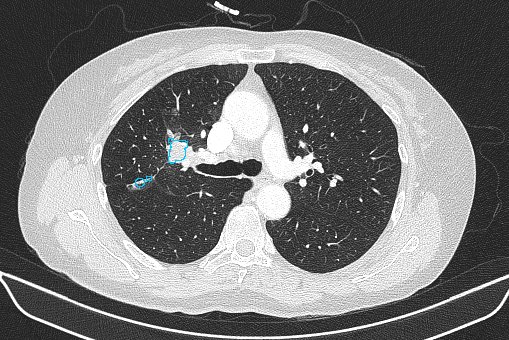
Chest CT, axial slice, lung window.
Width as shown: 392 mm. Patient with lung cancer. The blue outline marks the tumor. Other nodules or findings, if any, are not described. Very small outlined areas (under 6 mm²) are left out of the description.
Findings: Three separate areas of tumor are outlined on this slice. The tumor lies within the right lung. Part 1 measures about 20 x 18 mm. Part 2 measures about 6 x 6 mm. Part 3 measures about 4 by 3 mm. The tumor is larger on the slices above.